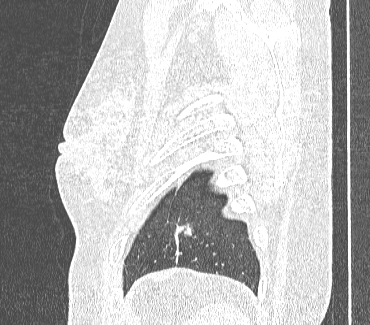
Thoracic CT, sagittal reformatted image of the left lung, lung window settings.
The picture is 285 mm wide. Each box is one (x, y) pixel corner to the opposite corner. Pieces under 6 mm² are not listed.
There is a nodule within the lower left lung, with aerated lung around it, measuring about 16 x 13 mm on this plane. This plane passes near the tumor's edge. Location on the image: (174, 226) to (192, 239).